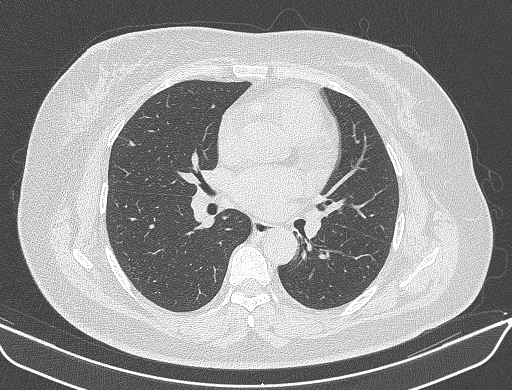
CT of the lungs, transverse slice, lung window settings.
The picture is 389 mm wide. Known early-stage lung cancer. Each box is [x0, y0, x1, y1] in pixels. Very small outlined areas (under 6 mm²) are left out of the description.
FINDINGS: A nodule is seen in the mid right lung, surrounded by aerated lung, anteriorly; it measures about 5 by 5 mm here. This slice lies near the upper end of the tumor. It lies within [130, 141, 135, 146].